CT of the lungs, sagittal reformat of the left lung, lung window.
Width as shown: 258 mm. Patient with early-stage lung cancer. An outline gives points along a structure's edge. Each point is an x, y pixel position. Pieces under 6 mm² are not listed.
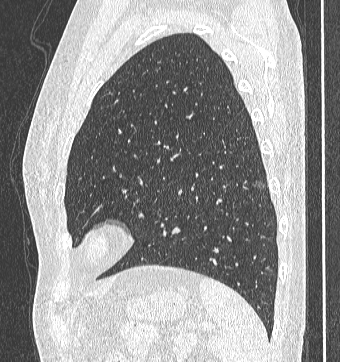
- Findings: This plane shows a nodule within the mid left lung, posteriorly, about 12 x 10 mm.
- Position: Its edge follows 257,179 262,179 262,182 266,184 267,186 266,189 263,191 254,189 252,184 255,184.
- Impression: In keeping with the known early-stage lung cancer.